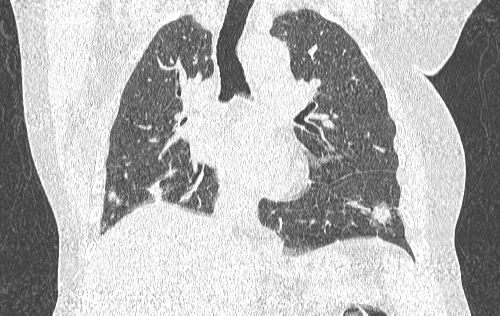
Chest CT, coronal reconstruction, lung window (level -650, width 1500 HU).
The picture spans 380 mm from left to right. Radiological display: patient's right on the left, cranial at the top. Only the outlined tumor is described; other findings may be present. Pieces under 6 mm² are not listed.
Description: Solid nodule in the lower left lung, surrounded by aerated lung, about 18 by 17 mm in this plane.
Impression: Concerning for primary lung cancer.